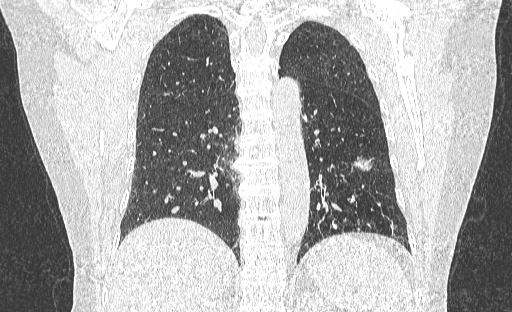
Thoracic CT, coronal reformatted image, lung window settings.
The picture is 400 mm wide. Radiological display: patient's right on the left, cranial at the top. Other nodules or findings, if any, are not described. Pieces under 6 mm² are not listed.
On this image: This plane shows a lesion within the lower left lung, with aerated lung around it, about 1.7 x 1.3 cm.
IMPRESSION: Primary lung cancer should be considered.